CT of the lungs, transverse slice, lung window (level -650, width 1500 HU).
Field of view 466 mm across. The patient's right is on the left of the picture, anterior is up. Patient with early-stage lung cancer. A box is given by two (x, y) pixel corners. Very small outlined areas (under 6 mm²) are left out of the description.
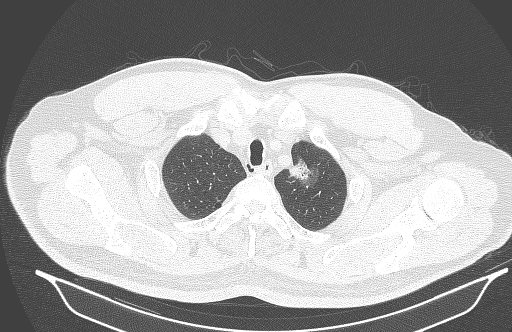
Description: There is a nodule in the upper left lung, measuring about 28 x 28 mm on this slice. Position: (289, 158)-(318, 187).
Conclusion: In keeping with the known early-stage lung cancer.